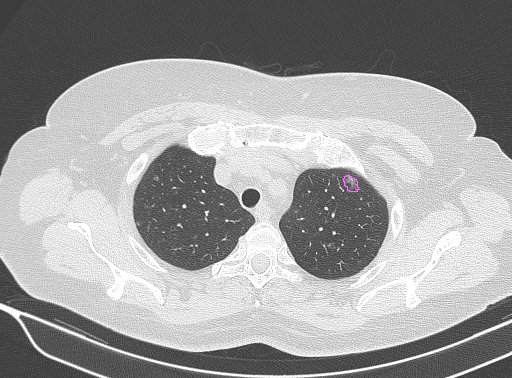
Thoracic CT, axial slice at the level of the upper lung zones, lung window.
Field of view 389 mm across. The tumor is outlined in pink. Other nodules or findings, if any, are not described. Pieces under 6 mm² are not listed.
FINDINGS: A nodule is seen within the upper left lung, with aerated lung around it, toward the front; it measures about 14 by 9 mm here.
IMPRESSION: Concerning for primary lung cancer.